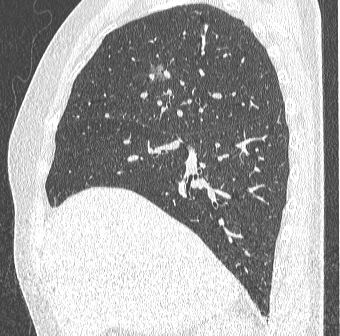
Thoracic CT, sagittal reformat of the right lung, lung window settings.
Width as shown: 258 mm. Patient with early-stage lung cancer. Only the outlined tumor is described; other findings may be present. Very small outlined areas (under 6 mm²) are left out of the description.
Findings: This plane shows a nodule in the upper right lung, surrounded by aerated lung, about 20 x 19 mm.
IMPRESSION: This is the known early-stage lung cancer.